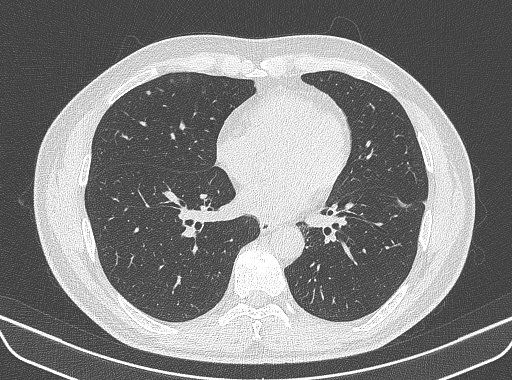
CT of the lungs, transverse slice, lung window (level -600, width 1600 HU).
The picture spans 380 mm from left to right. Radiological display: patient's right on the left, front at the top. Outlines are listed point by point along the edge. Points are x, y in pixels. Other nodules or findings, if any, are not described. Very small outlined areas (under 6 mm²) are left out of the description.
- Findings: This slice shows a nodule within the left lung, with aerated lung around it, about 14 by 7 mm.
- Position: (398, 197) (405, 204) (411, 203) (412, 207) (407, 210) (404, 209) (397, 203) (396, 199).
- Impression: Primary lung cancer should be considered.